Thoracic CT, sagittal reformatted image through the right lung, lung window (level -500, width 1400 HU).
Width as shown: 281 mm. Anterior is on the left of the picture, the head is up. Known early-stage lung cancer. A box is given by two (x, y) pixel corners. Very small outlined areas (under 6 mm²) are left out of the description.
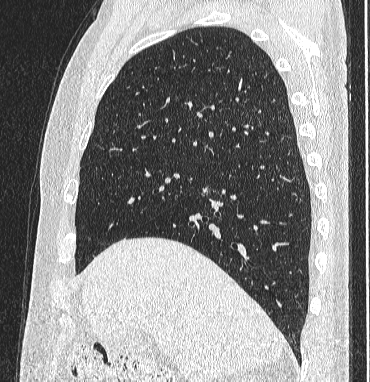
FINDINGS: There is a nodule within the mid right lung, with aerated lung around it, measuring about 1.3 x 1.0 cm on this plane. Position: (203, 183)-(215, 199).
IMPRESSION: This is the known early-stage lung cancer.